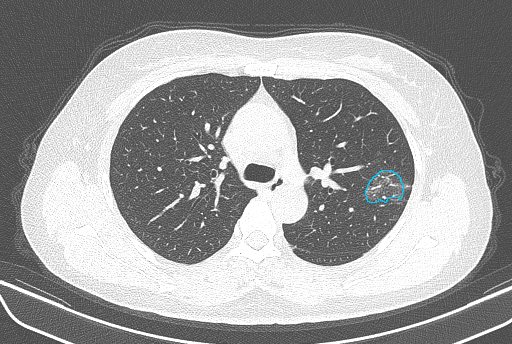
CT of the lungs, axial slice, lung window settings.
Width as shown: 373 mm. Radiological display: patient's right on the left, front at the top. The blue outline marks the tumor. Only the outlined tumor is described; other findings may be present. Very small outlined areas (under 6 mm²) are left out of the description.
A lesion is seen in the left lung, surrounded by aerated lung; it measures about 2.8 x 2.4 cm here. Concerning for primary lung cancer.